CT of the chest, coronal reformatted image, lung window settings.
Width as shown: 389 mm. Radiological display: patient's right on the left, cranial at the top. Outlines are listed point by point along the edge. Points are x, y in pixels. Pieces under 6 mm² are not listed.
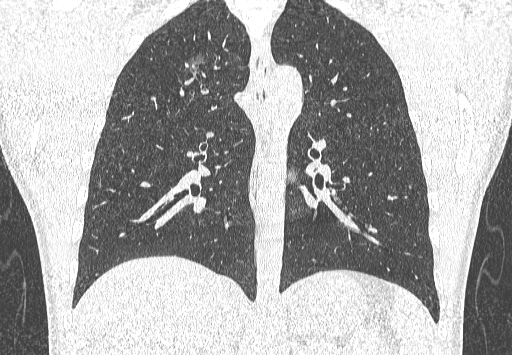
A nodule is seen within the upper right lung, with aerated lung around it; it measures about 2.7 x 1.9 cm here. Its edge follows 192,54 202,54 203,60 207,62 207,65 202,70 202,75 204,76 205,81 201,82 199,79 196,83 192,83 189,86 187,83 184,83 184,78 188,77 188,75 184,71 184,68 185,66 188,65 189,59. Primary lung cancer should be considered.